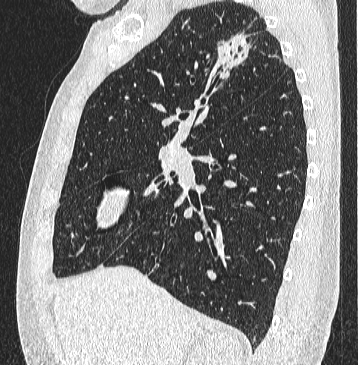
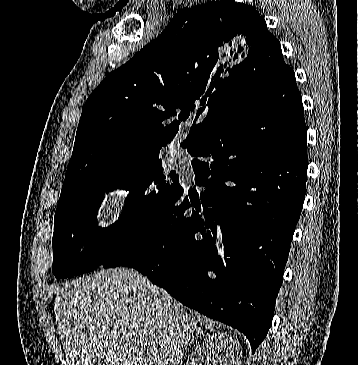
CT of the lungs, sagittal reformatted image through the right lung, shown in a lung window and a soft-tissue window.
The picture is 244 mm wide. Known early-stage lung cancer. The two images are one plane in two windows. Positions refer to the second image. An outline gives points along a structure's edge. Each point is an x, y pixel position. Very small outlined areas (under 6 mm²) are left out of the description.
Description: Solid nodule within the upper right lung, with aerated lung around it, about 35 x 24 mm in this plane. Outline: 233,34 244,34 249,41 253,41 254,46 247,54 247,58 243,62 240,62 238,68 235,68 230,73 229,78 220,78 219,70 213,72 212,67 216,61 221,41 229,40.
Summary: This is the known early-stage lung cancer.